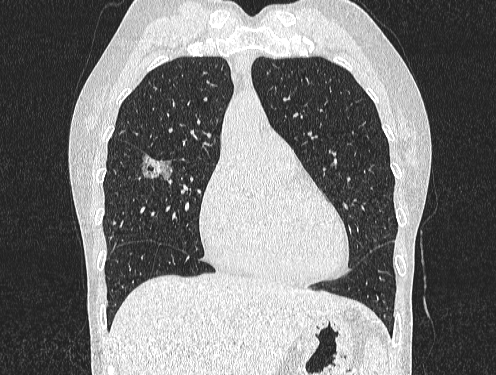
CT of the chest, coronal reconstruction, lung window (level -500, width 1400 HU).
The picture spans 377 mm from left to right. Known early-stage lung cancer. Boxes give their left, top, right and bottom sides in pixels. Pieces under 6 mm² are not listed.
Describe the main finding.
A mass is seen within the mid right lung, with aerated lung around it; it measures about 31 by 22 mm here. This is the known early-stage lung cancer.
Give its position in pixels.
Position: left=135, top=154, right=172, bottom=181.